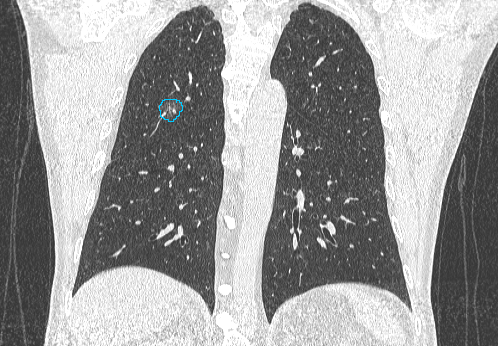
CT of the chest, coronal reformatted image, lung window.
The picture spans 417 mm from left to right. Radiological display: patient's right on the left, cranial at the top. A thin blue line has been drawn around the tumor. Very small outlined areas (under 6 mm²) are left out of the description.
On this image: There is a ground-glass nodule in the right lung, surrounded by aerated lung, measuring about 20 by 18 mm on this plane.
IMPRESSION: Primary lung cancer should be considered.